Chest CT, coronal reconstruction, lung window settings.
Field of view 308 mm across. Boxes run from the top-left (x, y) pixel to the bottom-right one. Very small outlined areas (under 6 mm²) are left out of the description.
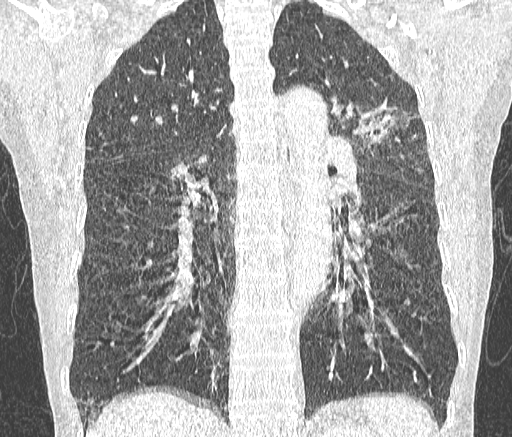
On this image: Mass in the left lung, surrounded by aerated lung, about 36 x 23 mm in this plane. Location on the image: (358, 101) to (409, 147).
Impression: Primary lung cancer should be considered.